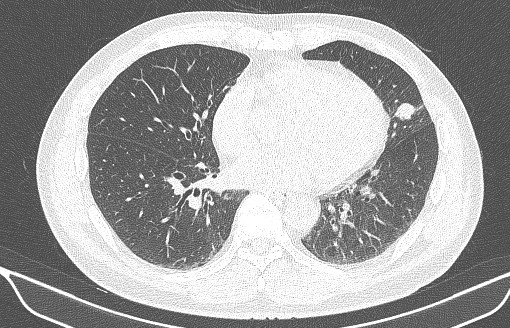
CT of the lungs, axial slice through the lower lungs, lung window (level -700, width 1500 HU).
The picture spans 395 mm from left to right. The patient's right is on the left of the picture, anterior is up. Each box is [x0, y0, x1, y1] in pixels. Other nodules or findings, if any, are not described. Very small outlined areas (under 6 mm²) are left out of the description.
{"findings": "A solid nodule is seen in the lower left lung, surrounded by aerated lung; it measures about 1.6 x 1.6 cm here.", "position": "[395, 103, 413, 121].", "impression": "Concerning for primary lung cancer."}